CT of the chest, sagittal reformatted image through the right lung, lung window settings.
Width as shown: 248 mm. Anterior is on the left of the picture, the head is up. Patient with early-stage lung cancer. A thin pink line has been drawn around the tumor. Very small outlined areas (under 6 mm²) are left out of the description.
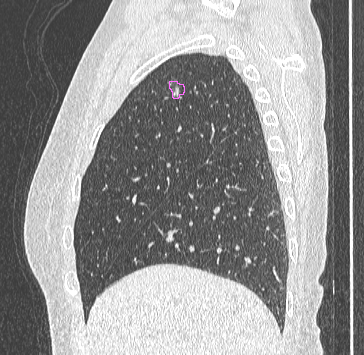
A nodule is seen in the upper right lung, surrounded by aerated lung; it measures about 1.2 x 1.0 cm here. In keeping with the known early-stage lung cancer.